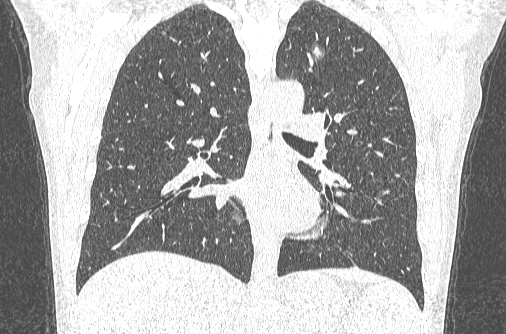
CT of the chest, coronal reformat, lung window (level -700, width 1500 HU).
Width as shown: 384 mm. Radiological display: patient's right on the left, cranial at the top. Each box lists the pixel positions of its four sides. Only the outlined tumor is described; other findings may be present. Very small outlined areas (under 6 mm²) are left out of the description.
This plane shows a nodule in the upper left lung, surrounded by aerated lung, about 13 x 10 mm. It lies within left=312, top=45, right=324, bottom=58. Primary lung cancer should be considered.